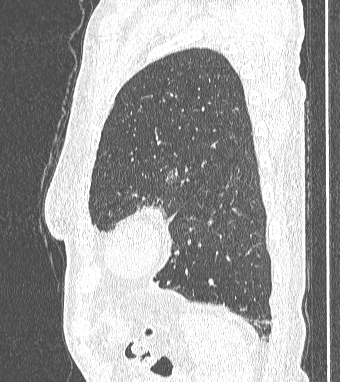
CT of the chest, sagittal reconstruction through the left lung, lung window.
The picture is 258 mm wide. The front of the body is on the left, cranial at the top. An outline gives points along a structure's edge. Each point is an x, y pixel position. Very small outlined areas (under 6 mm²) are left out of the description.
- Findings: This plane shows a nodule within the mid left lung, with aerated lung around it, about 12 x 9 mm.
- Position: Its outline runs through 173,170 177,172 178,179 175,179 174,181 172,179 171,182 166,182 166,176 168,176.
- Impression: Suspicious for primary lung cancer.